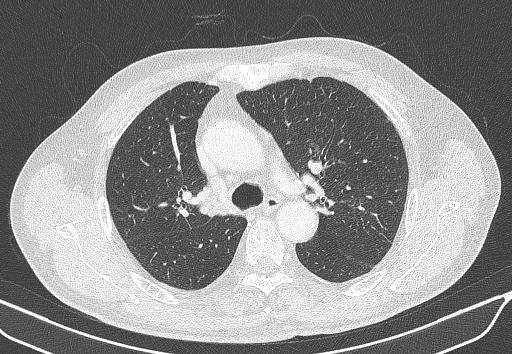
Thoracic CT, transverse slice, lung window settings.
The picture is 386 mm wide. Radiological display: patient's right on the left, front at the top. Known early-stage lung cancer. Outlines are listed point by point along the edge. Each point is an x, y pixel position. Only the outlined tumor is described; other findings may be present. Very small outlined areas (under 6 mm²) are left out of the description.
Two separate areas of tumor are outlined on this slice. The tumor lies in the left lung, surrounded by aerated lung. Part 1 measures about 12 by 8 mm. Part 2 measures about 7 by 6 mm. This slice lies near the lower end of the tumor. Part 1. Its edge follows (365, 197) (366, 201) (362, 202) (365, 209) (361, 211) (357, 207) (357, 204) (362, 199) (363, 200). Part 2. Its edge follows (361, 218) (365, 220) (366, 223) (365, 225) (364, 224) (361, 225) (359, 223) (359, 220).